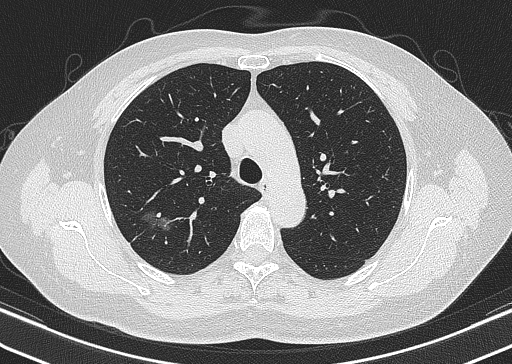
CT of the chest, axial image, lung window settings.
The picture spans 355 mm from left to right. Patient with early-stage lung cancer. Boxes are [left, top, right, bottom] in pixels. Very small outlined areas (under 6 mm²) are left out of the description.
{"findings": "A lesion is seen within the upper right lung, with aerated lung around it, toward the back; it measures about 22 by 15 mm here. The tumor is larger on the slices below.", "position": "It lies within [145, 211, 173, 231]."}